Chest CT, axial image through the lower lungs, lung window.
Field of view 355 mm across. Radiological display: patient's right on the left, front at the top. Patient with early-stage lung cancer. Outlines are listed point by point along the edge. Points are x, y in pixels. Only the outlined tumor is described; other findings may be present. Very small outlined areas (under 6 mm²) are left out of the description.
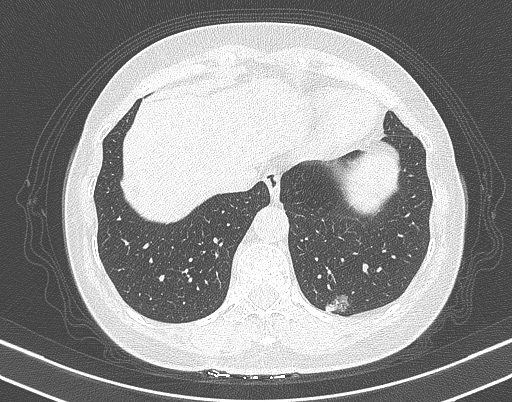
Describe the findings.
Nodule in the lower left lung, toward the back, about 18 by 12 mm in this plane. This is the known early-stage lung cancer.
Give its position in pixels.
Outline: 342,296 345,296 348,299 350,306 347,307 350,308 350,311 337,309 330,311 326,309 327,305 332,305 335,303 334,299 337,299 338,297.